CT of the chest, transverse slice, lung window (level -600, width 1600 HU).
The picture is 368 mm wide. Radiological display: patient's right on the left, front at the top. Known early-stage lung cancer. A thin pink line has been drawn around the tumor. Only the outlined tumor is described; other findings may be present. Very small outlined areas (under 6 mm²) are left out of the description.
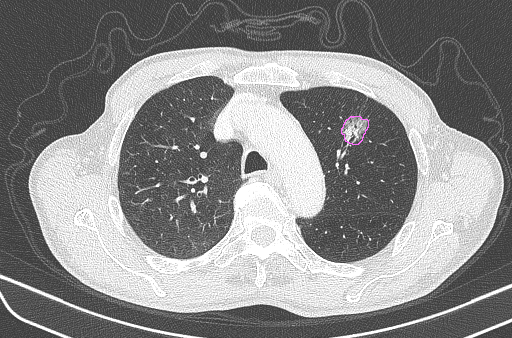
FINDINGS: There is a nodule in the left lung, surrounded by aerated lung, toward the front, measuring about 21 by 18 mm on this slice.
Conclusion: In keeping with the known early-stage lung cancer.